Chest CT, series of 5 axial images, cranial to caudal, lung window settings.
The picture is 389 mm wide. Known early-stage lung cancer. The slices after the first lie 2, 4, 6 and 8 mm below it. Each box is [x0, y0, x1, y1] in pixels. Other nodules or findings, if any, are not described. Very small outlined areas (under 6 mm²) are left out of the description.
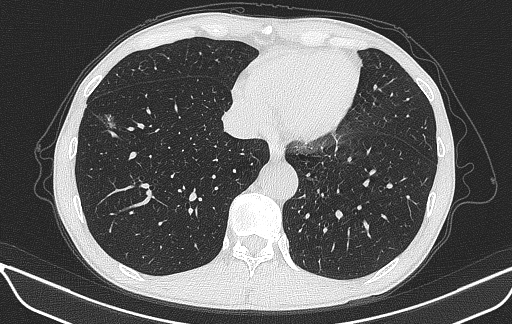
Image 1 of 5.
Nodule within the lower right lung, with aerated lung around it, about 14 x 11 mm in this plane. Position: [101, 114, 115, 129].
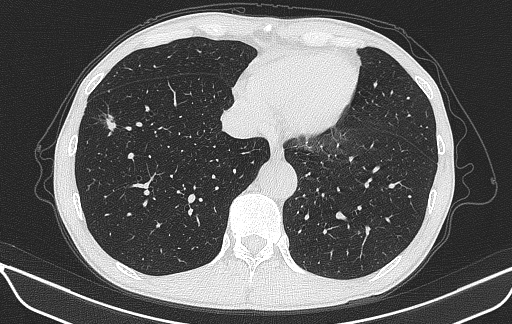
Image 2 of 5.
At this level it is about 15 by 12 mm. It lies within [101, 114, 118, 129].
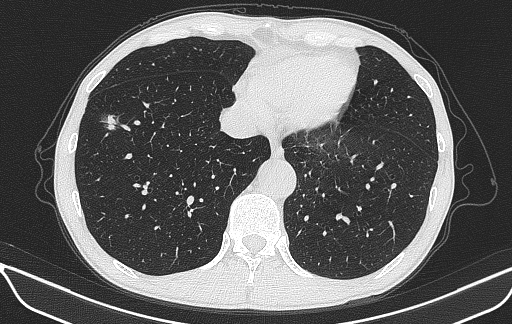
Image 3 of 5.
It measures about 1.5 x 1.4 cm on this slice. It lies within [103, 113, 121, 130].
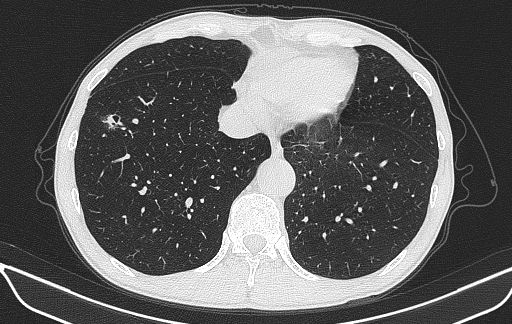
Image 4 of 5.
At this level it is about 16 by 14 mm. It lies within [103, 113, 122, 129].
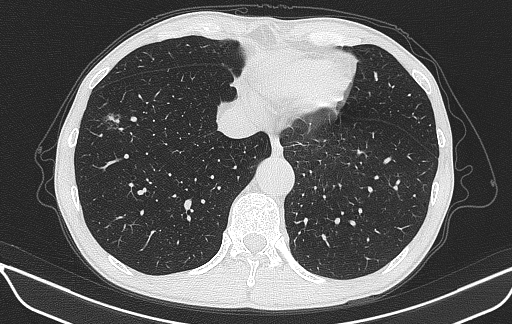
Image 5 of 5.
At this level it is about 15 x 13 mm. Location on the image: [103, 113, 121, 129].
Summary: Nodule measuring 1.6 x 1.4 cm on its widest slice and 13 mm from top to bottom, volume about 1.5 mL. This is the known early-stage lung cancer.